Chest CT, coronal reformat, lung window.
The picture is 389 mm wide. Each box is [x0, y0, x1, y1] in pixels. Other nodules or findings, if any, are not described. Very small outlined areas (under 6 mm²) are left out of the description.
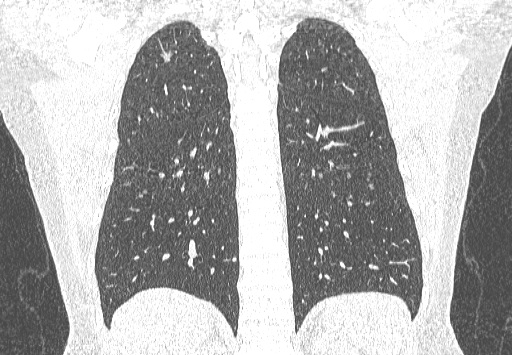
Findings: A nodule is seen within the upper right lung, with aerated lung around it; it measures about 13 by 12 mm here. Position: [161, 49, 172, 63].
IMPRESSION: Suspicious for primary lung cancer.